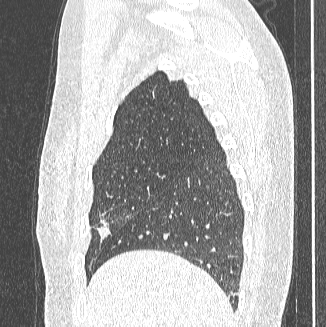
CT of the chest, sagittal reformatted image of the right lung, lung window (level -650, width 1500 HU).
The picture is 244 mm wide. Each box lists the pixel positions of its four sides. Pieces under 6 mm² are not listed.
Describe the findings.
A nodule is seen within the lower right lung, with aerated lung around it, anteriorly; it measures about 16 x 11 mm here. Concerning for primary lung cancer.
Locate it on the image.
It lies within left=97, top=217, right=108, bottom=236.